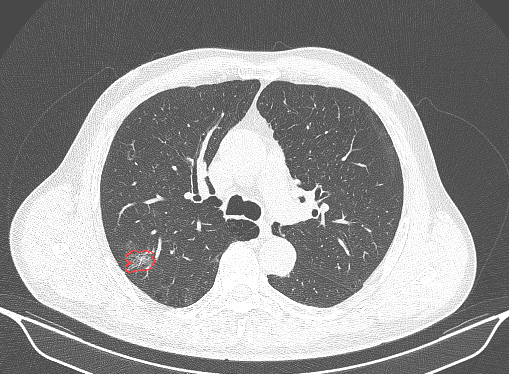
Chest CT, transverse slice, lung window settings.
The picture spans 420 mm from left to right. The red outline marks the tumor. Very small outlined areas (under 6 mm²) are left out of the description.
This slice shows a nodule within the right lung, with aerated lung around it, posteriorly, about 25 x 20 mm. Primary lung cancer should be considered.